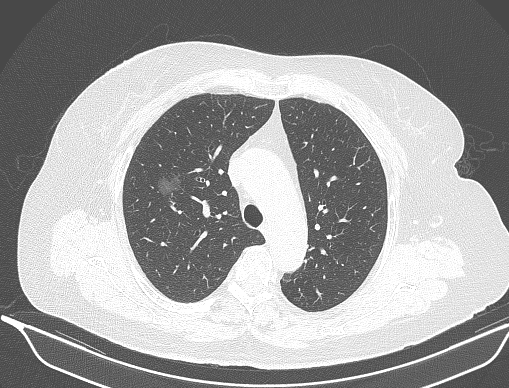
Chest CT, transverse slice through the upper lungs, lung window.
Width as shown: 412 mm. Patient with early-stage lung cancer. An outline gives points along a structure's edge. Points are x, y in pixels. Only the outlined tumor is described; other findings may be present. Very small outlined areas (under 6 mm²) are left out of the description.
FINDINGS: Pure ground-glass nodule in the upper right lung, surrounded by aerated lung, about 20 x 19 mm in this plane. Its outline runs through 166,174 168,175 175,174 177,175 180,180 179,182 180,187 174,194 172,193 168,195 162,194 157,185 159,178.
Impression: In keeping with the known early-stage lung cancer.